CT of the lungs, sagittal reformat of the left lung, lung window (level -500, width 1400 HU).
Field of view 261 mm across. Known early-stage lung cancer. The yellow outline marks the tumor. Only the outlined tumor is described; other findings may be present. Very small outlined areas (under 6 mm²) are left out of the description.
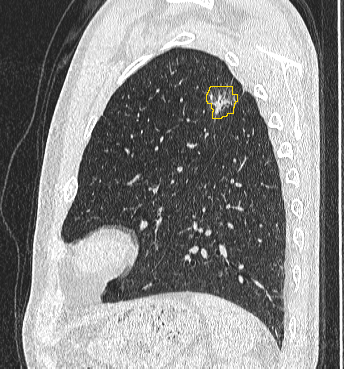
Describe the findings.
This plane shows a nodule in the left lung, surrounded by aerated lung, toward the back, about 27 x 24 mm. In keeping with the known early-stage lung cancer.